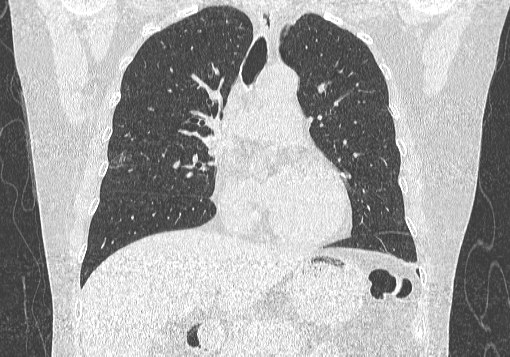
Chest CT, coronal reformat, lung window (level -600, width 1600 HU).
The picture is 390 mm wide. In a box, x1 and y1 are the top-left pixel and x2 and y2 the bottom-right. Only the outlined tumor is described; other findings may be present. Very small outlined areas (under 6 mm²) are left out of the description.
Findings: There is a nodule in the mid right lung, surrounded by aerated lung, measuring about 2.0 x 1.5 cm on this plane. Location on the image: x1=110 y1=152 x2=132 y2=170.
Summary: Suspicious for primary lung cancer.